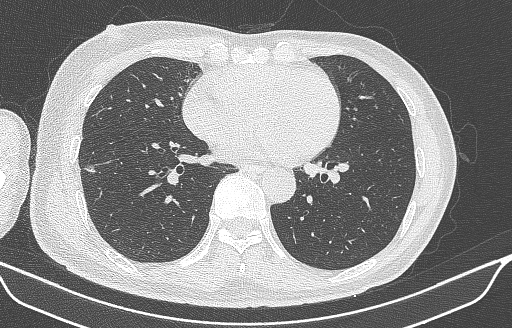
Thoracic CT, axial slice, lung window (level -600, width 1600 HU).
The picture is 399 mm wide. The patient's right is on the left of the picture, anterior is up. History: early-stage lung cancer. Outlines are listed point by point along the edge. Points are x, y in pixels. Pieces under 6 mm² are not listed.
{"findings": "Nodule within the right lung, with aerated lung around it, about 14 x 8 mm in this plane.", "position": "Its edge follows 92,164 94,164 97,167 98,169 97,172 92,174 82,172 82,170 84,169 86,165 89,166.", "impression": "This is the known early-stage lung cancer."}